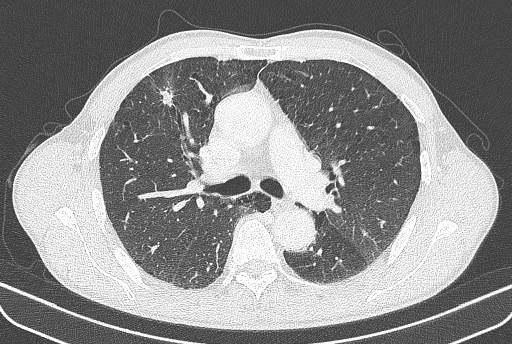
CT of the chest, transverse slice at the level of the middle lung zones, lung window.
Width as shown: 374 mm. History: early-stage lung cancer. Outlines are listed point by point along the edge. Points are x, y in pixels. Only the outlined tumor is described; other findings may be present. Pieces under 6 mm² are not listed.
There is a solid nodule in the mid right lung, surrounded by aerated lung, toward the front, measuring about 18 x 13 mm on this slice. Its outline runs through 164,82 164,88 165,89 170,88 173,91 174,101 169,105 163,102 161,95 159,96 156,93 157,90 159,89 161,90 164,88. In keeping with the known early-stage lung cancer.